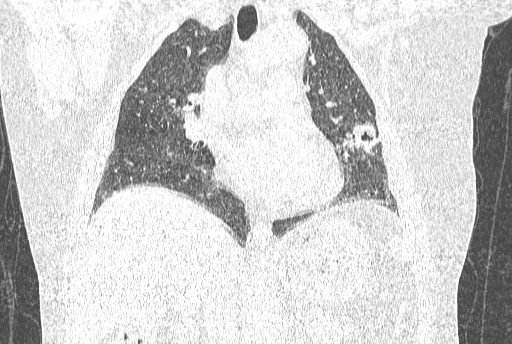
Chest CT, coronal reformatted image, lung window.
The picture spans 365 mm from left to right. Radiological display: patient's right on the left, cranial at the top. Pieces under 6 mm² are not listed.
Nodule within the mid left lung, about 2.2 x 1.8 cm in this plane. Concerning for primary lung cancer.